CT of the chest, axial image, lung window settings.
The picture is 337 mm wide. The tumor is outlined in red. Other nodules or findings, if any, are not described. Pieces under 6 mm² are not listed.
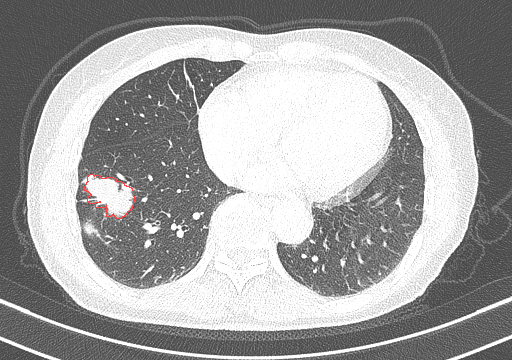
Findings: This slice shows a solid mass in the lower right lung, surrounded by aerated lung, about 3.5 x 2.4 cm.
Impression: Primary lung cancer should be considered.